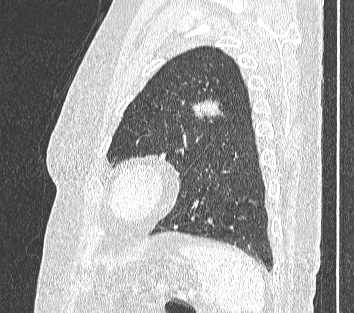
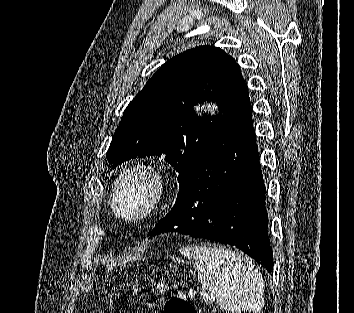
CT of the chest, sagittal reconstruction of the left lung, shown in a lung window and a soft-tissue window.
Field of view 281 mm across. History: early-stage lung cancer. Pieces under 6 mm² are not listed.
Findings: Nodule in the mid left lung, surrounded by aerated lung, about 25 by 21 mm in this plane.
Impression: This is the known early-stage lung cancer.